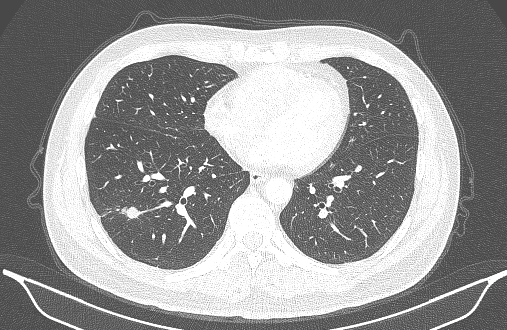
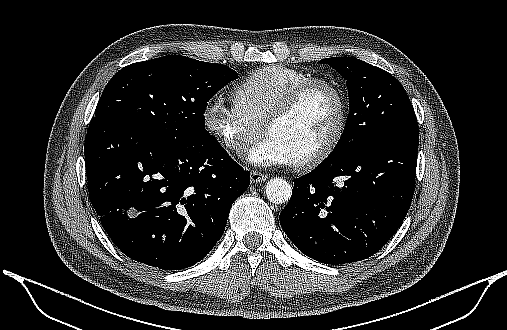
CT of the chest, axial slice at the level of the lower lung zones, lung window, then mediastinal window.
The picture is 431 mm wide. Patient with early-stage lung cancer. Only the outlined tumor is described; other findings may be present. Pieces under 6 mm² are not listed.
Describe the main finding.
Solid nodule in the lower right lung, surrounded by aerated lung, posteriorly, about 2.4 x 1.3 cm in this plane. This is the known early-stage lung cancer.